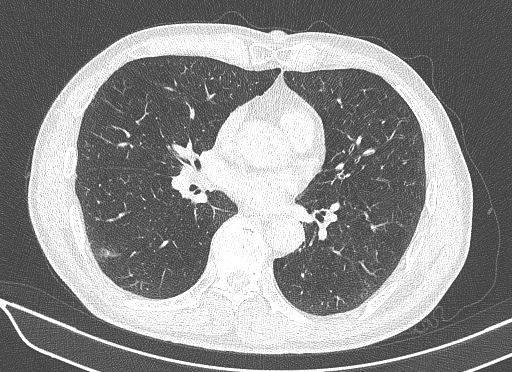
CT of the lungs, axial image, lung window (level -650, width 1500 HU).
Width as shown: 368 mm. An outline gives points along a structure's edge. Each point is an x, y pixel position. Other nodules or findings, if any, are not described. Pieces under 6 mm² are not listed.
Findings: A nodule is seen within the right lung, with aerated lung around it, toward the back; it measures about 13 by 12 mm here. Its outline runs through 103,246 109,246 111,253 113,254 113,257 110,260 107,260 106,257 105,261 102,261 102,259 99,257 99,252 101,251 99,250 99,247.
Impression: Concerning for primary lung cancer.